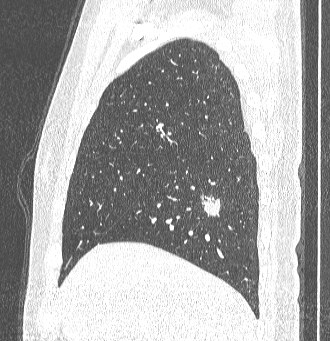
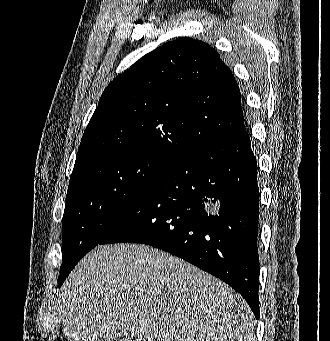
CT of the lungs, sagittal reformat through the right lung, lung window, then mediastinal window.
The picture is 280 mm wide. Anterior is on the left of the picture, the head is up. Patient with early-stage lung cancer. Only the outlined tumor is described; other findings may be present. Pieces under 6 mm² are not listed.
On this image: This plane shows a solid nodule in the lower right lung, surrounded by aerated lung, toward the back, about 21 by 18 mm.
Impression: In keeping with the known early-stage lung cancer.